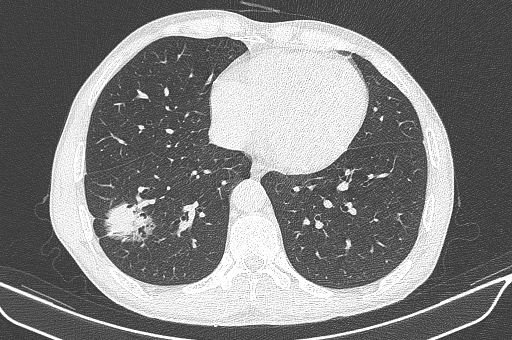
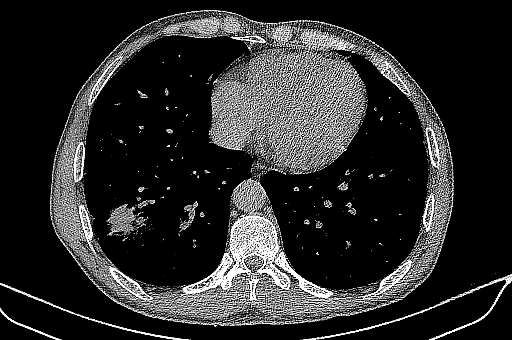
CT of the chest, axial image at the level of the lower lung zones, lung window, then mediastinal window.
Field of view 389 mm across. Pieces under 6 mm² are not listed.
On this image: There is a solid mass within the lower right lung, with aerated lung around it, toward the back, measuring about 40 by 31 mm on this slice.
Impression: Suspicious for primary lung cancer.